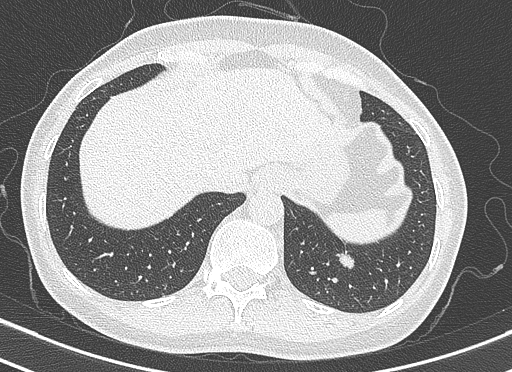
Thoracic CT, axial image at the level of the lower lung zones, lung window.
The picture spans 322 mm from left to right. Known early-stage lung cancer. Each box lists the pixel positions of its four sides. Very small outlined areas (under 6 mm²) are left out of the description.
Findings: A solid nodule is seen in the lower left lung, surrounded by aerated lung, toward the back; it measures about 14 by 10 mm here. Location on the image: left=337, top=253, right=356, bottom=270.
Impression: This is the known early-stage lung cancer.